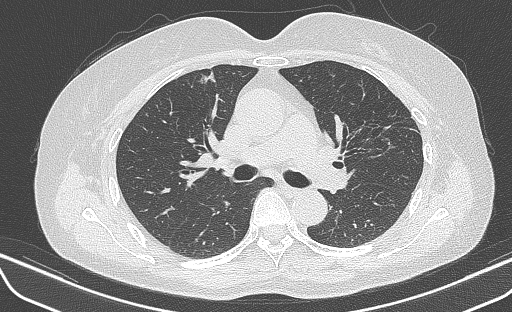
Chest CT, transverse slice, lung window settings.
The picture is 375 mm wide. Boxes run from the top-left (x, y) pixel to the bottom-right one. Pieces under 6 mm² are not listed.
This slice shows a nodule in the right lung, surrounded by aerated lung, toward the front, about 14 x 12 mm. Location on the image: (199, 71) to (217, 84). Suspicious for primary lung cancer.